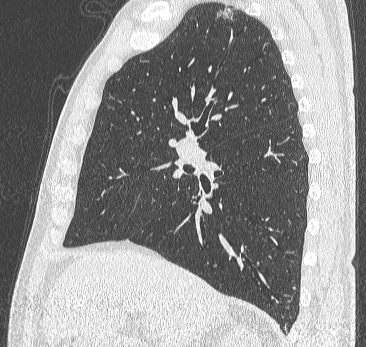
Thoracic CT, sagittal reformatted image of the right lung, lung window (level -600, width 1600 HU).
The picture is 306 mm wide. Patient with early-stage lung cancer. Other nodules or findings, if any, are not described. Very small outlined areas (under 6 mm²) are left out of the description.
This plane shows a nodule in the upper right lung, surrounded by aerated lung, about 18 by 13 mm. In keeping with the known early-stage lung cancer.